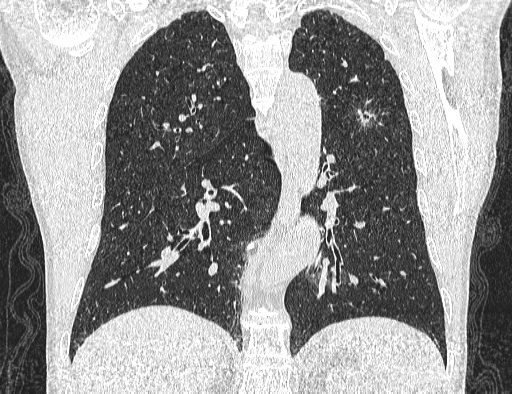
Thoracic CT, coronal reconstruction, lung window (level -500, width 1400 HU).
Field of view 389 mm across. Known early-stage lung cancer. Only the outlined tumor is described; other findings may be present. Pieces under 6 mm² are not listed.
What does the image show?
Mass in the left lung, surrounded by aerated lung, about 3.4 x 3.1 cm in this plane. This is the known early-stage lung cancer.